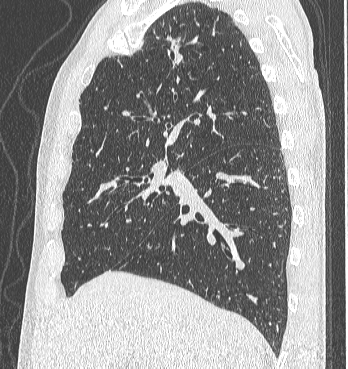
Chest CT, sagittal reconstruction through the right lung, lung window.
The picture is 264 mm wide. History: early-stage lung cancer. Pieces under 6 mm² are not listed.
On this image: This plane shows a solid nodule in the upper right lung, surrounded by aerated lung, about 2.5 x 1.4 cm.
Conclusion: In keeping with the known early-stage lung cancer.